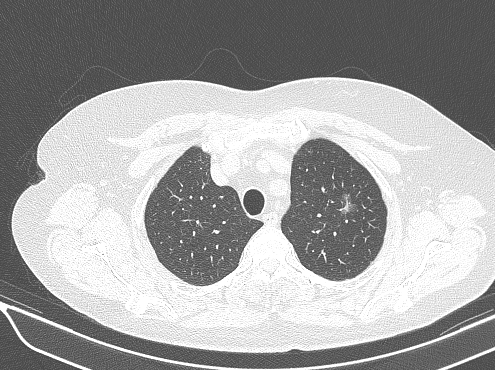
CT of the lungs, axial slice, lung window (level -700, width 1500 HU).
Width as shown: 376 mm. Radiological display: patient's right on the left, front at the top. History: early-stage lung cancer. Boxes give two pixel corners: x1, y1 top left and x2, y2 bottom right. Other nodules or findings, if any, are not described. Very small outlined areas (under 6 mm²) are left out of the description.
On this image: A nodule is seen in the upper left lung, surrounded by aerated lung; it measures about 1.8 x 1.5 cm here. Its bounding box is x1=340 y1=193 x2=355 y2=216.
Impression: In keeping with the known early-stage lung cancer.